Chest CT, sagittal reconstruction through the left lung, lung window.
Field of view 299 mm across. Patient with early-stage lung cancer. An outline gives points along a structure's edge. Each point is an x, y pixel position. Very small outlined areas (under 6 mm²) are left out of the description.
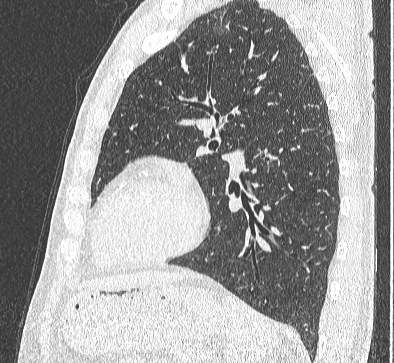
Findings: Nodule in the upper left lung, surrounded by aerated lung, about 21 by 14 mm in this plane. Its outline runs through 226,8 224,19 226,20 228,16 231,17 229,31 220,33 215,32 216,18 220,11 224,11.
Impression: In keeping with the known early-stage lung cancer.